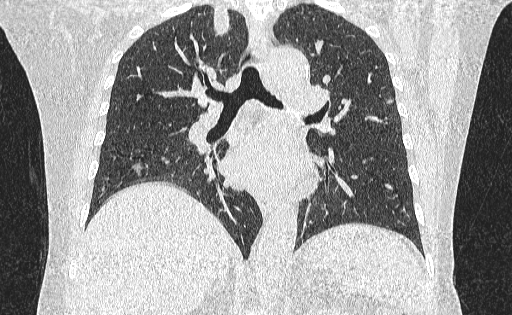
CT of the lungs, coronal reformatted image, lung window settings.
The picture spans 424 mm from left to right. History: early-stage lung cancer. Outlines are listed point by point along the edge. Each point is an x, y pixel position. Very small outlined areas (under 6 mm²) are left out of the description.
{"findings": "A nodule is seen in the left lung, surrounded by aerated lung; it measures about 13 by 8 mm here. This plane passes near the tumor's edge.", "position": "(386, 99) (388, 101) (390, 99) (390, 102) (388, 103) (388, 111) (385, 113) (383, 111) (382, 101) (385, 101)."}